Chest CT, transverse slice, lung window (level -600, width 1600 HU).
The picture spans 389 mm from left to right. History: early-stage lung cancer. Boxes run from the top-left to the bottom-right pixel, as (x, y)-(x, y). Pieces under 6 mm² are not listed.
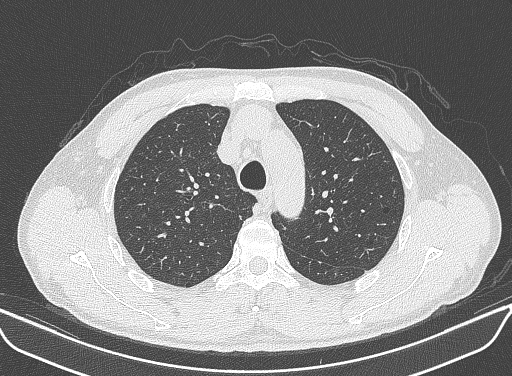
There is a nodule within the upper left lung, with aerated lung around it, posteriorly, measuring about 6 x 6 mm on this slice. This slice lies near the upper end of the tumor. It lies within (332, 268)-(338, 274).